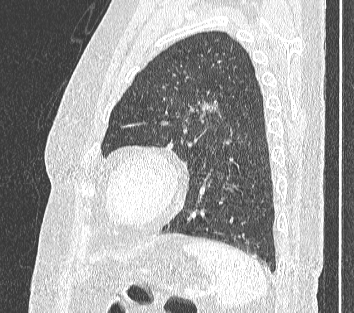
Thoracic CT, sagittal reformat through the left lung, lung window.
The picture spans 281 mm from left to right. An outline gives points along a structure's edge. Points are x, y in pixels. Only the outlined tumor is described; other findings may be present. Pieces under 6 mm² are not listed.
A nodule is seen within the mid left lung, with aerated lung around it; it measures about 22 by 18 mm here. Outline: 210,98 215,98 216,100 216,104 218,106 218,110 216,111 216,114 218,117 216,120 207,118 206,121 201,121 199,119 198,108 200,108 204,104 204,102 207,103. Concerning for primary lung cancer.